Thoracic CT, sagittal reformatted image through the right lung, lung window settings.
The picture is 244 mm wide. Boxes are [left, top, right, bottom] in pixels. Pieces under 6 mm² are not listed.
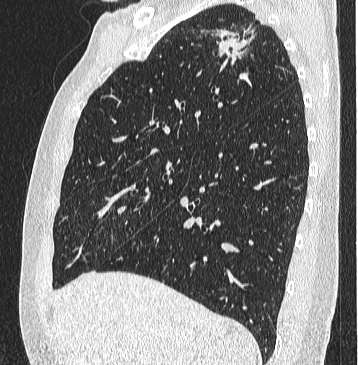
This plane shows a solid nodule in the upper right lung, surrounded by aerated lung, about 2.8 x 1.9 cm. It lies within [218, 31, 253, 58]. Primary lung cancer should be considered.